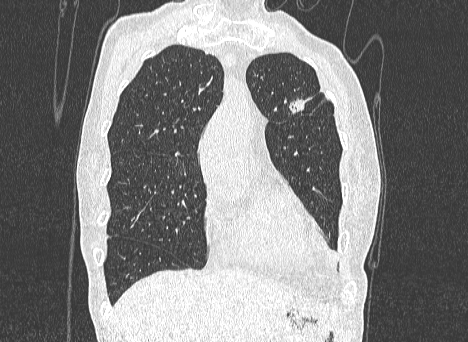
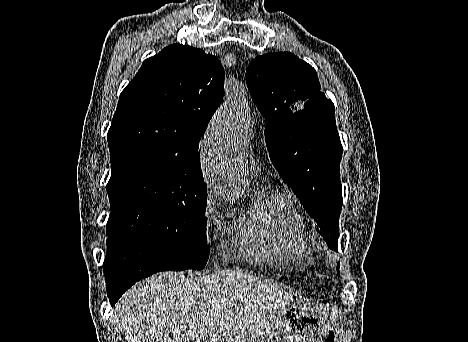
Chest CT, coronal reformat, lung window, then mediastinal window.
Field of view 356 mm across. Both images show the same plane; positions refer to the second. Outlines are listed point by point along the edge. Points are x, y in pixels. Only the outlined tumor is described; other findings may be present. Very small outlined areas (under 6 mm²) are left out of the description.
{"findings": "A nodule is seen in the left lung, surrounded by aerated lung; it measures about 17 x 13 mm here.", "position": "Its outline runs through 293,99 307,100 308,104 306,107 306,110 301,111 299,114 293,114 292,111 289,110 290,100.", "impression": "Primary lung cancer should be considered."}